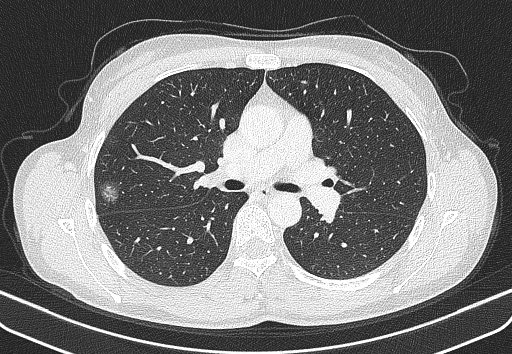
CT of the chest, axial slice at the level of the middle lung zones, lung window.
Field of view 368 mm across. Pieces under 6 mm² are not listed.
There is a nodule within the mid right lung, with aerated lung around it, measuring about 17 by 16 mm on this slice. Concerning for primary lung cancer.